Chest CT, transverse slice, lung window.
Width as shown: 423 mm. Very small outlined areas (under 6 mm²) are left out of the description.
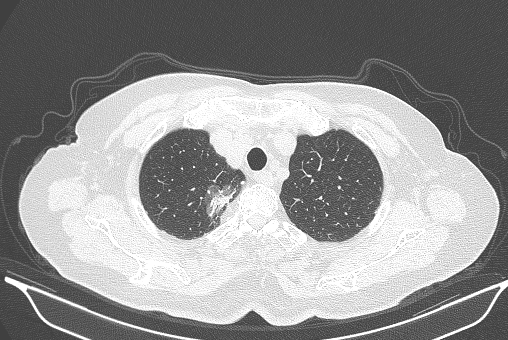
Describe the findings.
This slice shows a mass within the upper right lung, about 3.4 x 2.5 cm. Suspicious for primary lung cancer.